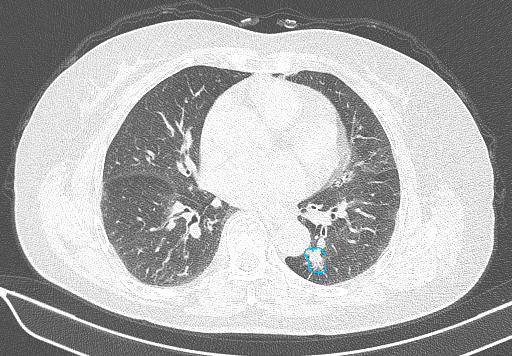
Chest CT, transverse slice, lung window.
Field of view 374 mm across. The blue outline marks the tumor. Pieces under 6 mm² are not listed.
There is a solid nodule within the left lung, toward the back, measuring about 20 by 16 mm on this slice. Suspicious for primary lung cancer.